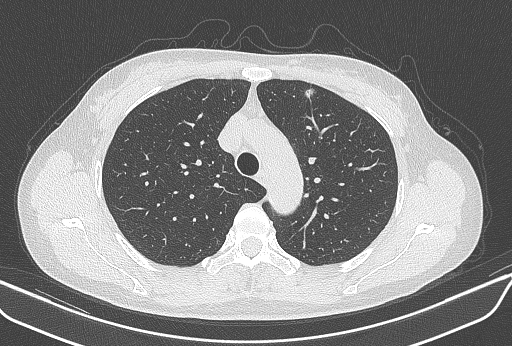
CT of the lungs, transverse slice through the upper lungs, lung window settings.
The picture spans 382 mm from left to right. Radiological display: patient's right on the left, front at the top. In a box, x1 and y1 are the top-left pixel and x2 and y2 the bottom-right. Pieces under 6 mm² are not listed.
- Findings: A nodule is seen in the upper left lung, surrounded by aerated lung, anteriorly; it measures about 10 x 8 mm here.
- Position: It lies within x1=305 y1=88 x2=315 y2=100.
- Impression: Primary lung cancer should be considered.